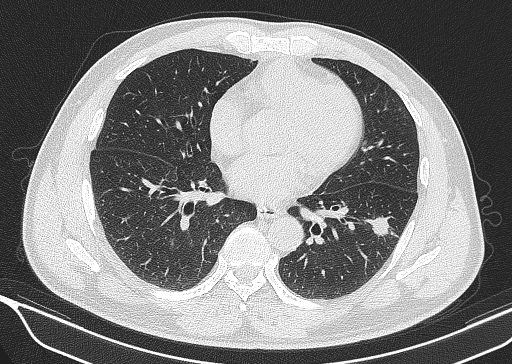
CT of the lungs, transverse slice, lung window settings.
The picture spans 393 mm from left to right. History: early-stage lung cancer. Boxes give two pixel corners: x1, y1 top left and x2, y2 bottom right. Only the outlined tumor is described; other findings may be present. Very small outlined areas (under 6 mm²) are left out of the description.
Solid nodule within the lower left lung, with aerated lung around it, toward the back, about 17 by 13 mm in this plane. Its bounding box is x1=371 y1=216 x2=388 y2=236. In keeping with the known early-stage lung cancer.